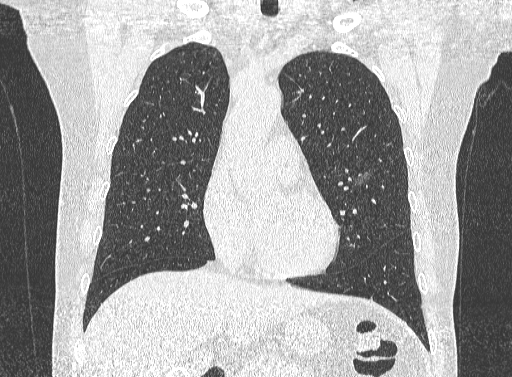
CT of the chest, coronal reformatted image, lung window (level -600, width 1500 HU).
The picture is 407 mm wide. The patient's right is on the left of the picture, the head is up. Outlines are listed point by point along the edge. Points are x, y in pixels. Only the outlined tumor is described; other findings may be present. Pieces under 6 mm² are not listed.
Description: Nodule within the mid left lung, with aerated lung around it, about 16 by 8 mm in this plane. Only the margin of the tumor lies in this plane. Its outline runs through 366,171 369,171 371,175 367,176 362,181 360,186 357,186 356,180 360,175 364,174.